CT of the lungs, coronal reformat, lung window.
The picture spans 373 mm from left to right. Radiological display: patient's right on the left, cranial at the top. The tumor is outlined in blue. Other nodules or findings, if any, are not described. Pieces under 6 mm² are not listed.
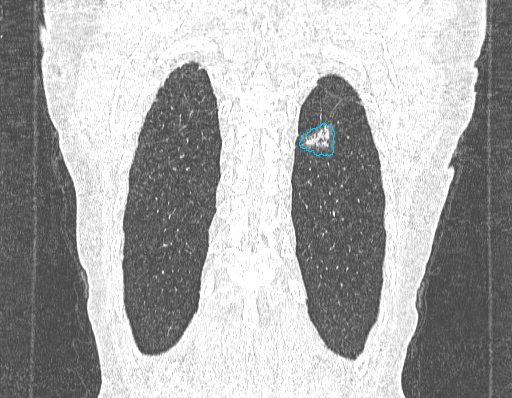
Findings: Nodule in the mid left lung, surrounded by aerated lung, about 26 x 23 mm in this plane.
Impression: Primary lung cancer should be considered.